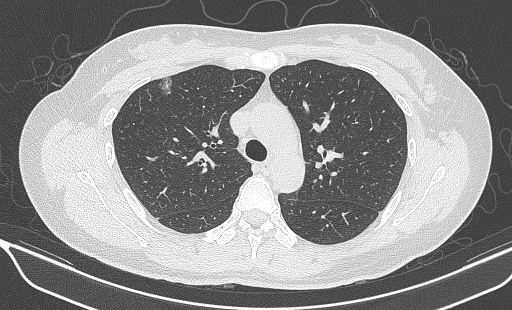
CT of the chest, transverse slice, lung window (level -600, width 1600 HU).
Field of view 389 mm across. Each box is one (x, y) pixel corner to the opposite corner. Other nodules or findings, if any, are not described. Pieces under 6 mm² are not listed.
FINDINGS: There is a nodule within the right lung, toward the front, measuring about 14 by 11 mm on this slice. Location on the image: (159, 76) to (172, 94).
Summary: Concerning for primary lung cancer.